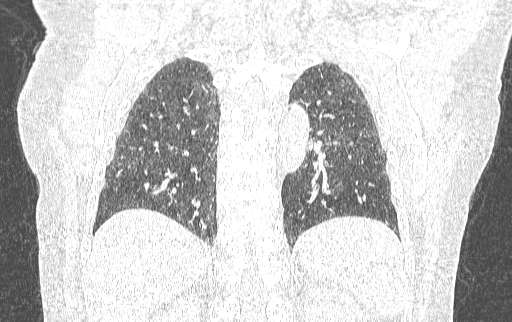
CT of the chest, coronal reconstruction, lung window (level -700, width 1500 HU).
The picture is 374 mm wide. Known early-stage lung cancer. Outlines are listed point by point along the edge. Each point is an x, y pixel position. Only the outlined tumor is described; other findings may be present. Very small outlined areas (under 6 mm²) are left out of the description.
There is a nodule within the left lung, measuring about 14 x 12 mm on this plane. Its edge follows (316, 140) (321, 142) (319, 147) (319, 152) (316, 153) (316, 158) (315, 151) (306, 150) (307, 144). This is the known early-stage lung cancer.